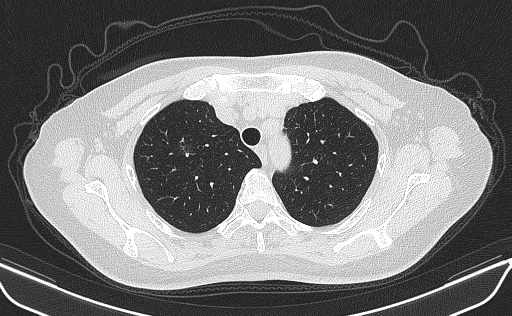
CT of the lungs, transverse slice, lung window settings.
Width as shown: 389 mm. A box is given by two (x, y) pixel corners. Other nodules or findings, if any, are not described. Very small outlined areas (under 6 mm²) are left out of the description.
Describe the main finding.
Nodule within the upper right lung, with aerated lung around it, about 1.2 x 1.1 cm in this plane. Primary lung cancer should be considered.
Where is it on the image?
Position: (178, 143)-(191, 157).